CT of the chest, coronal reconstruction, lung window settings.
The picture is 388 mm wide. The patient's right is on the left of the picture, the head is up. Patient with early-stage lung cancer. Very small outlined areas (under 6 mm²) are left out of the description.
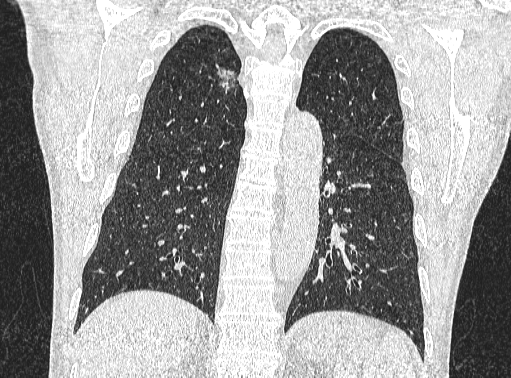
On this image: Nodule within the upper right lung, about 20 by 19 mm in this plane.
IMPRESSION: In keeping with the known early-stage lung cancer.